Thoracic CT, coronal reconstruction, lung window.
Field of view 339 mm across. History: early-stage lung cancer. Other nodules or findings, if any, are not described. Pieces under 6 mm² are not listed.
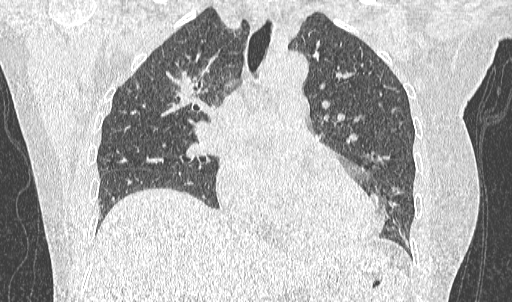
FINDINGS: Solid lesion within the right lung, about 30 by 14 mm in this plane.
Summary: In keeping with the known early-stage lung cancer.